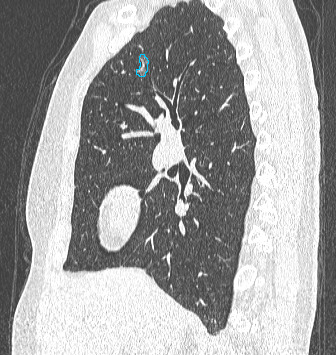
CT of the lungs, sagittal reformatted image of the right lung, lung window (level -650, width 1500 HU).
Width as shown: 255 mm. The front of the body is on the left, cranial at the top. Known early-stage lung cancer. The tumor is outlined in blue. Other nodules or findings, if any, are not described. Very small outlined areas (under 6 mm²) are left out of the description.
This plane shows a nodule within the upper right lung, with aerated lung around it, anteriorly, about 16 by 8 mm. In keeping with the known early-stage lung cancer.